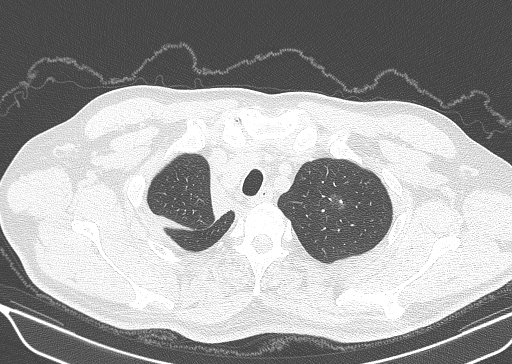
Thoracic CT, axial image, lung window.
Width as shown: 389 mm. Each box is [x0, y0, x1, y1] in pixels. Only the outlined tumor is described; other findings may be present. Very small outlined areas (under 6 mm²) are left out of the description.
{"findings": "A nodule is seen in the upper left lung, surrounded by aerated lung; it measures about 13 by 10 mm here.", "position": "[330, 194, 344, 208].", "impression": "Concerning for primary lung cancer."}